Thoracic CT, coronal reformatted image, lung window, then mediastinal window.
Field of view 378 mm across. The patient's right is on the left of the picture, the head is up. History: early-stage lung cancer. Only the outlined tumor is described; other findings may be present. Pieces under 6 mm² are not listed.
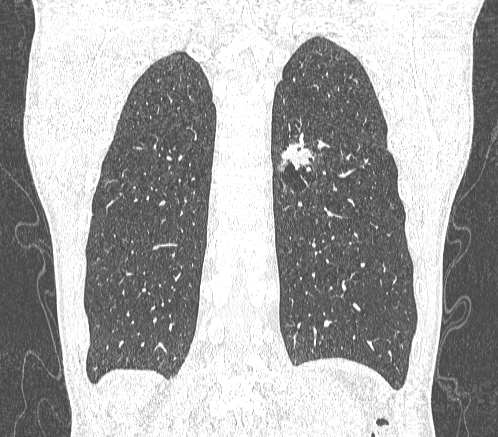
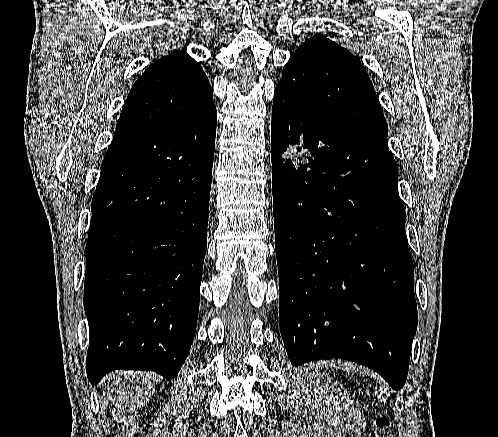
On this image: There is a solid nodule within the mid left lung, measuring about 26 x 21 mm on this plane.
IMPRESSION: This is the known early-stage lung cancer.